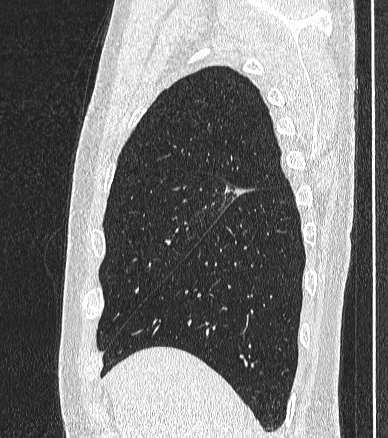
Thoracic CT, sagittal reformatted image of the right lung, lung window settings.
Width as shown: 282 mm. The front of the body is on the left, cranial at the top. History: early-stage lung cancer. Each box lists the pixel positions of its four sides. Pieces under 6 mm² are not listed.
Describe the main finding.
There is a nodule within the mid right lung, with aerated lung around it, measuring about 14 by 8 mm on this plane. In keeping with the known early-stage lung cancer.
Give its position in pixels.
Location on the image: left=226, top=186, right=244, bottom=197.